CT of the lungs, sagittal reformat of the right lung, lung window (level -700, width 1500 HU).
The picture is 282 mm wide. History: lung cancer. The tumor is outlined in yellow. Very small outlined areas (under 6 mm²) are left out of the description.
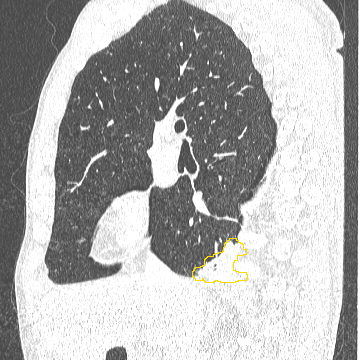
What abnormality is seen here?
This plane shows a solid mass in the lower right lung, toward the back, about 4.6 x 3.4 cm. This is the known lung cancer.